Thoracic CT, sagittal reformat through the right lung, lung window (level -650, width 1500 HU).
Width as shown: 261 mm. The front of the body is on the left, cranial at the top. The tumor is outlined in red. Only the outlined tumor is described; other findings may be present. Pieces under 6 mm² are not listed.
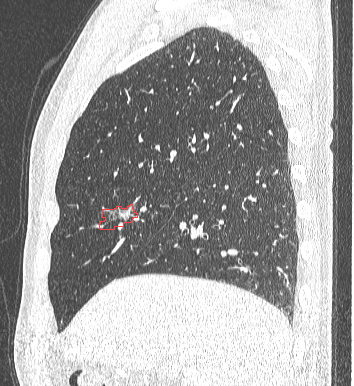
Findings: A lesion is seen in the lower right lung, surrounded by aerated lung, toward the front; it measures about 2.9 x 1.6 cm here.
Conclusion: Suspicious for primary lung cancer.